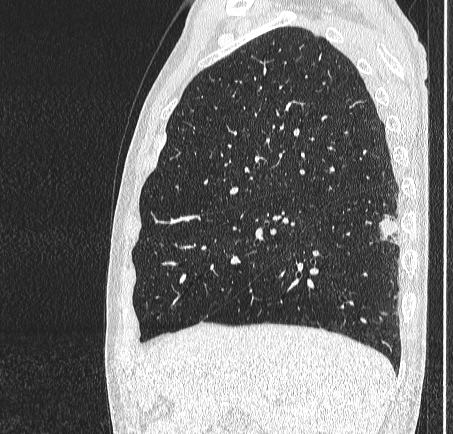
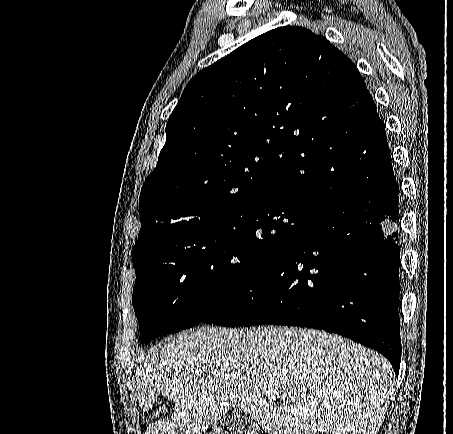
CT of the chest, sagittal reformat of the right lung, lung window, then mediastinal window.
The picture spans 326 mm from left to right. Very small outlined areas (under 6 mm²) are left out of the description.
Description: Solid nodule in the right lung, posteriorly, about 19 x 16 mm in this plane. It has a median attenuation of about 40 HU.
Conclusion: Concerning for primary lung cancer.